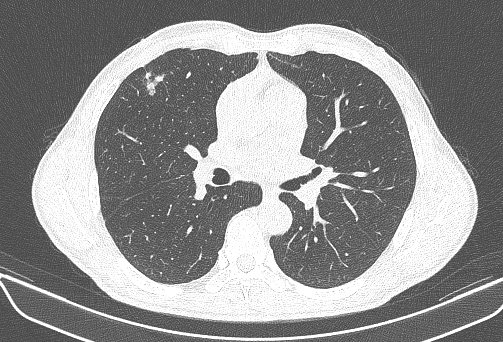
CT of the lungs, axial slice, lung window.
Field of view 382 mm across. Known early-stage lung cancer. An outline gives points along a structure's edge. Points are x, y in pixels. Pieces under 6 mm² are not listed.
Findings: This slice shows a nodule within the mid right lung, with aerated lung around it, anteriorly, about 2.4 x 1.7 cm. Its outline runs through 156,66 159,66 165,73 165,78 161,82 159,82 156,86 158,89 155,95 151,96 148,89 142,83 144,81 143,80 144,74 148,70 152,72.
Impression: This is the known early-stage lung cancer.